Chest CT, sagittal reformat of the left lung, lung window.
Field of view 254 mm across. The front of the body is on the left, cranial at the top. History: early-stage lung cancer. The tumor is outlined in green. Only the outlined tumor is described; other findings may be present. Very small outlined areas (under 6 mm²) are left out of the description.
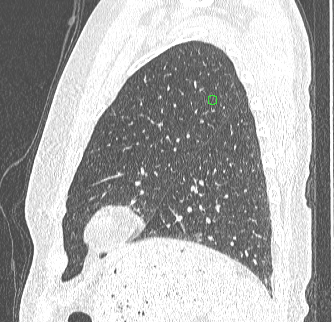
This plane shows a nodule in the left lung, surrounded by aerated lung, posteriorly, about 7 x 7 mm. Only the margin of the tumor lies in this plane.